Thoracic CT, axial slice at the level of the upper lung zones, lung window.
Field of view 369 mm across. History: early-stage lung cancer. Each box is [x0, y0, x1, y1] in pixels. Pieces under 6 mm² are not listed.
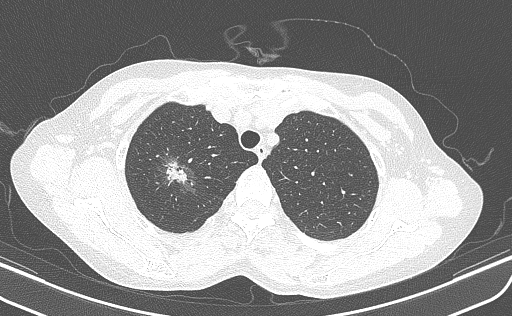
FINDINGS: This slice shows a lesion in the upper right lung, surrounded by aerated lung, about 2.6 x 1.6 cm. Its bounding box is [161, 159, 190, 186].
Impression: This is the known early-stage lung cancer.